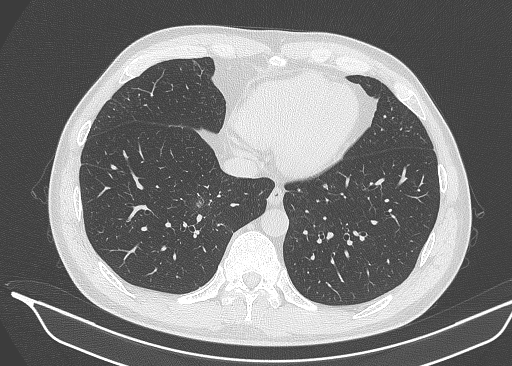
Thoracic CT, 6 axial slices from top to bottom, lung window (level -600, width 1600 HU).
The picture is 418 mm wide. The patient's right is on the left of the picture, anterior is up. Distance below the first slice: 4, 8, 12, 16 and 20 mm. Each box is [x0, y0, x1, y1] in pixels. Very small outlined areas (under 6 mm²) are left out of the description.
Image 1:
This slice shows a lesion within the lower right lung, with aerated lung around it, about 11 x 7 mm. This slice lies near the upper end of the tumor. Its bounding box is [196, 198, 206, 209].
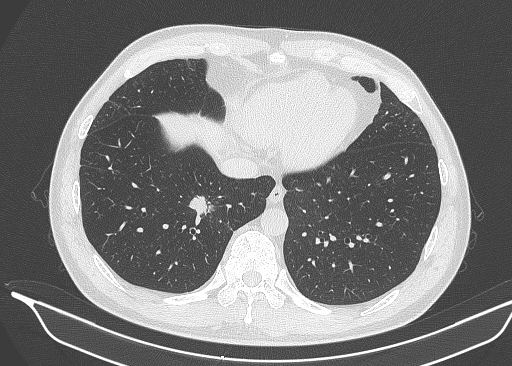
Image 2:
Lesion within the lower right lung, about 2.1 x 1.9 cm in this plane.
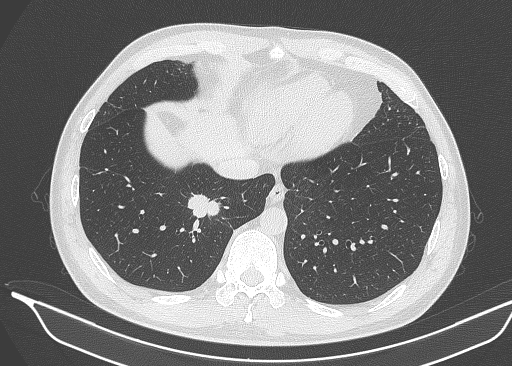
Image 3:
The solid lesion measures about 28 by 23 mm here.
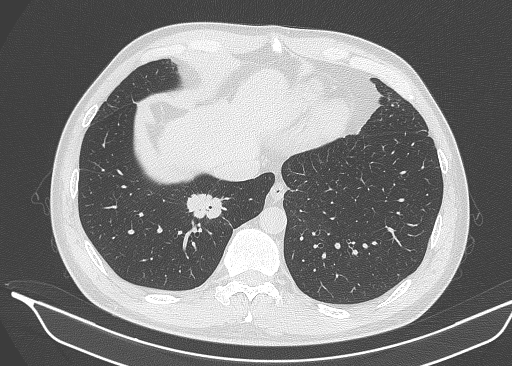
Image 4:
At this level it is about 3.4 x 2.2 cm.
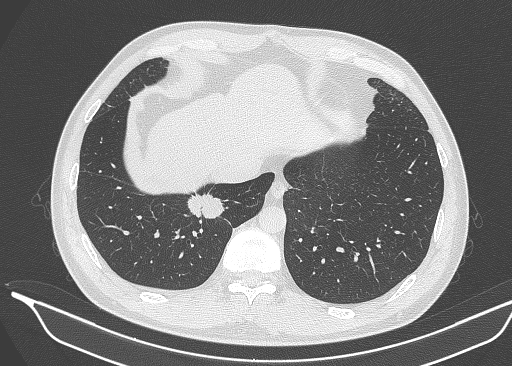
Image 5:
At this level it is about 3.0 x 2.3 cm.
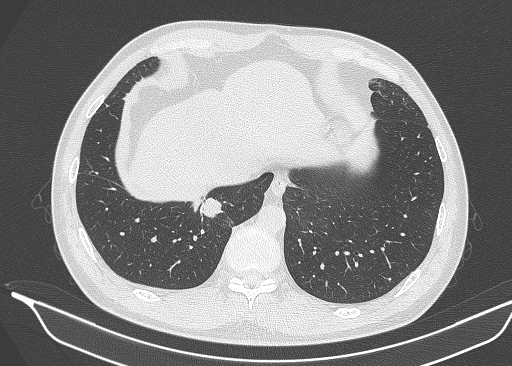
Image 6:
Solid lesion within the lower right lung, about 26 x 18 mm in this plane.
IMPRESSION: Solid mass measuring 34 by 22 mm on its widest slice and 29 mm from top to bottom, volume about 8.6 mL. Suspicious for primary lung cancer.